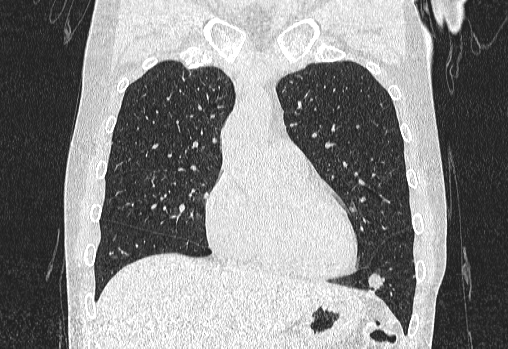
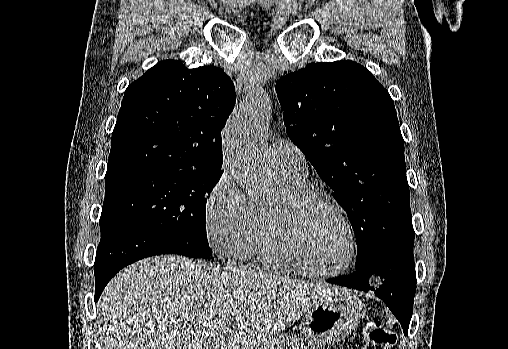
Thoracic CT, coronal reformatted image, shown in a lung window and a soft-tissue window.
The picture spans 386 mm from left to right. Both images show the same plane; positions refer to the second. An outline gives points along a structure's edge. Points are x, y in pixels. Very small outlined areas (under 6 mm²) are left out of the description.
Description: Solid nodule in the lower left lung, surrounded by aerated lung, about 1.5 x 1.4 cm in this plane. Its edge follows (370, 274) (382, 275) (386, 280) (386, 283) (383, 284) (381, 289) (370, 289) (367, 283) (368, 276).
Impression: Primary lung cancer should be considered.